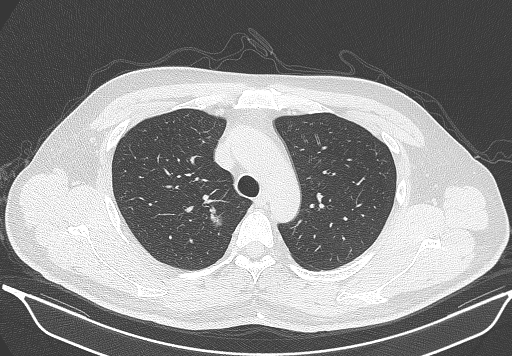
Chest CT, axial slice, lung window settings.
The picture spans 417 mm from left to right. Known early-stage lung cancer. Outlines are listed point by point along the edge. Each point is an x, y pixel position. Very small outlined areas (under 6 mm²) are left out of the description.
There is a nodule within the upper right lung, measuring about 14 by 12 mm on this slice. Its outline runs through 213,214 215,215 218,214 223,217 225,222 222,227 220,228 214,227 210,220 210,217. This is the known early-stage lung cancer.